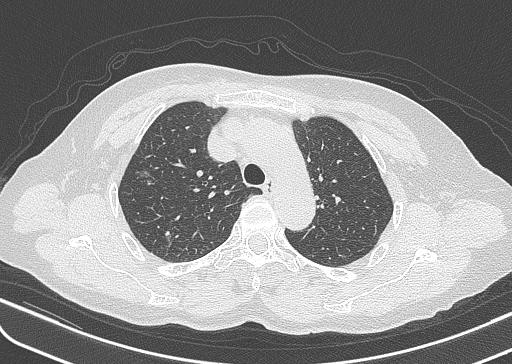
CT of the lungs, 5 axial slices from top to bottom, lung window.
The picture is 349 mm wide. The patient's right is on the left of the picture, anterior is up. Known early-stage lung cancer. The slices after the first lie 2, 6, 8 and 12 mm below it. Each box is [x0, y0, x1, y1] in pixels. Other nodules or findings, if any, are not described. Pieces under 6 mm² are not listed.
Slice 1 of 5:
A nodule is seen in the upper right lung, surrounded by aerated lung; it measures about 11 x 7 mm here. The tumor is larger on the slices below. Its bounding box is [141, 173, 152, 183].
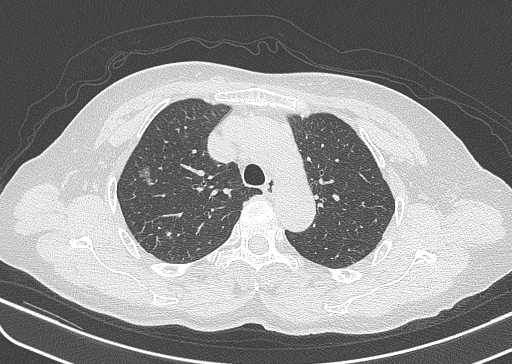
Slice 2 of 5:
At this level it is about 14 x 9 mm. Position: [139, 168, 154, 186].
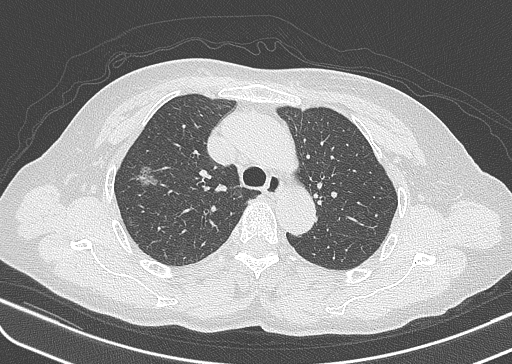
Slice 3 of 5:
At this level it is about 17 by 15 mm.
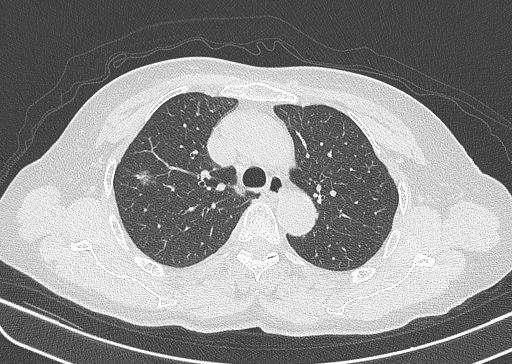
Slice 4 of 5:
The nodule measures about 14 by 13 mm here. Position: [135, 168, 155, 185].
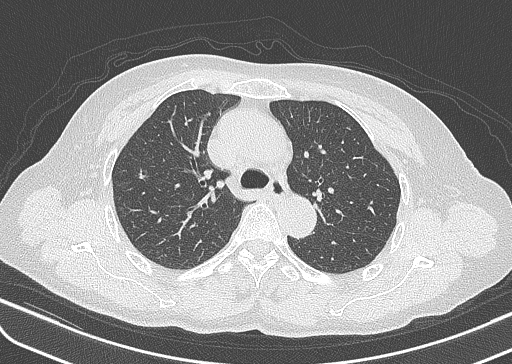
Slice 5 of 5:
This slice shows a nodule in the right lung, surrounded by aerated lung, about 7 by 7 mm. The tumor is larger on the slices above. Location on the image: [138, 171, 146, 179].
IMPRESSION: Nodule measuring 17 by 15 mm on its widest slice and 14 mm from top to bottom, volume about 1.2 mL. In keeping with the known early-stage lung cancer.